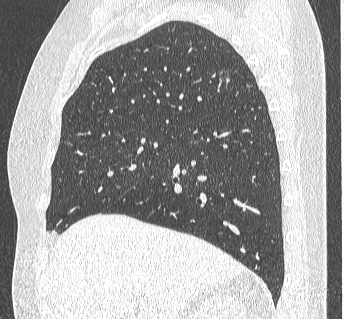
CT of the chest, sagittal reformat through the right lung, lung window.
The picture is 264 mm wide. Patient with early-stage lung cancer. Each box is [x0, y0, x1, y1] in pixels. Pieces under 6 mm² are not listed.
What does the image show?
This plane shows a nodule within the upper right lung, with aerated lung around it, toward the back, about 12 by 10 mm. In keeping with the known early-stage lung cancer.
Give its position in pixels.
Location on the image: [218, 68, 229, 82].